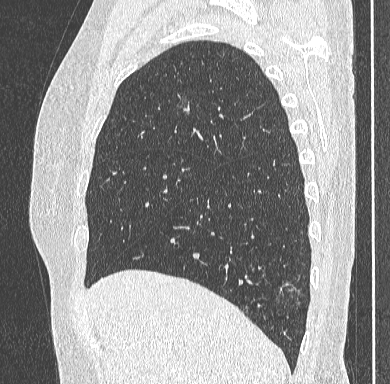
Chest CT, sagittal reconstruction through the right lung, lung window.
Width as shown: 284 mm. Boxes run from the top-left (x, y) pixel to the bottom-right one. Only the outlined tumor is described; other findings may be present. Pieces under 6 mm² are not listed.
On this image: There is a ground-glass nodule within the upper right lung, with aerated lung around it, measuring about 17 by 11 mm on this plane. Location on the image: (177, 93) to (191, 114).
Conclusion: Concerning for primary lung cancer.